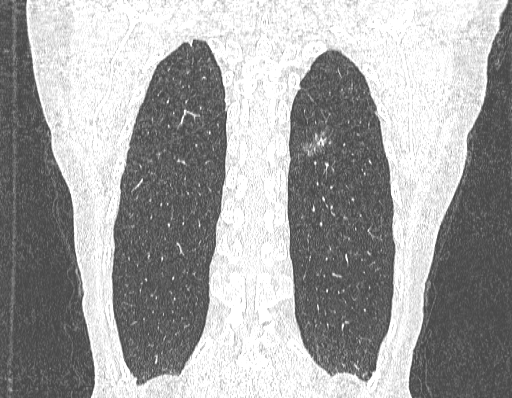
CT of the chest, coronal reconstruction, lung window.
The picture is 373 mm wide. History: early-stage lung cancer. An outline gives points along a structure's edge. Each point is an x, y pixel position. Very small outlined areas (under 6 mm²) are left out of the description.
{"findings": "A nodule is seen within the mid left lung, with aerated lung around it; it measures about 23 by 16 mm here.", "position": "Its outline runs through 319,130 323,130 326,133 325,149 323,151 319,151 318,154 305,154 305,152 303,151 304,143 310,143 312,140 312,133 314,132 317,133.", "impression": "In keeping with the known early-stage lung cancer."}